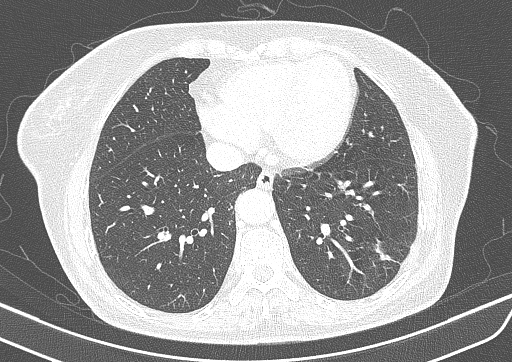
CT of the lungs, axial slice at the level of the lower lung zones, lung window settings.
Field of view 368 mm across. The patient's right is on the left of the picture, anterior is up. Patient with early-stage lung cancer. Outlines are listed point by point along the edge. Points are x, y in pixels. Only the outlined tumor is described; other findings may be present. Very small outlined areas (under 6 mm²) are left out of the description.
Four separate areas of tumor are outlined on this slice. The tumor lies in the lower left lung, surrounded by aerated lung, posteriorly. Part 1 measures about 1.2 x 1.0 cm. Part 2 measures about 8 x 5 mm. Part 3 measures about 4 by 4 mm. Part 4 measures about 4 by 4 mm. The tumor is larger on the slices below. Part 1. Its edge follows 376,249 380,250 383,249 389,256 388,260 384,260 383,262 377,261. Part 2. Its outline runs through 376,242 385,242 385,245 377,247. Part 3. Its outline runs through 370,246 373,246 373,249 370,249. Part 4. Outline: 388,244 391,244 391,247 388,247.